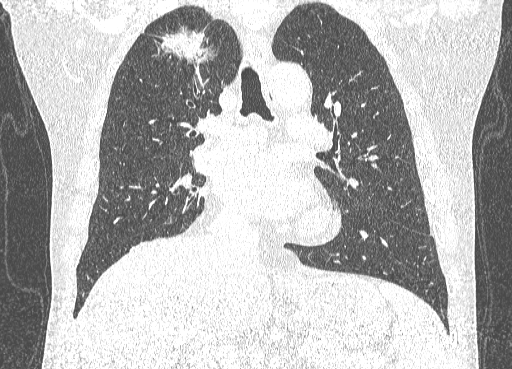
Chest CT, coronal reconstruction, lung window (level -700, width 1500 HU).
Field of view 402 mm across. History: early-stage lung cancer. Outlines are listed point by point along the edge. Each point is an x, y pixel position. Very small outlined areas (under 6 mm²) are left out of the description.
There is a solid mass within the upper right lung, with aerated lung around it, measuring about 4.1 x 2.9 cm on this plane. Its outline runs through 185,25 187,25 190,31 195,31 196,33 202,33 202,35 207,38 207,45 209,47 207,63 182,63 182,60 180,58 175,58 173,55 170,55 161,46 162,39 167,33 171,34 178,33. In keeping with the known early-stage lung cancer.